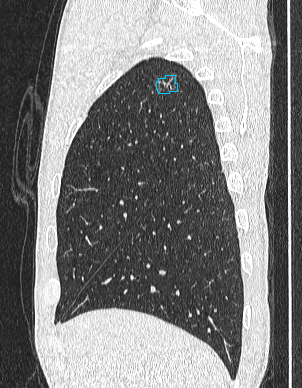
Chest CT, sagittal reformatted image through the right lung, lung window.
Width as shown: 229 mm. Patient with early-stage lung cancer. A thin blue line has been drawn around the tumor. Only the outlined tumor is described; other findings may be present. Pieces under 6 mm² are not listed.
A nodule is seen within the upper right lung, with aerated lung around it; it measures about 1.7 x 1.6 cm here. This is the known early-stage lung cancer.